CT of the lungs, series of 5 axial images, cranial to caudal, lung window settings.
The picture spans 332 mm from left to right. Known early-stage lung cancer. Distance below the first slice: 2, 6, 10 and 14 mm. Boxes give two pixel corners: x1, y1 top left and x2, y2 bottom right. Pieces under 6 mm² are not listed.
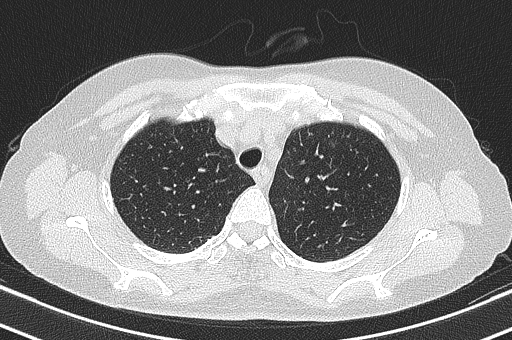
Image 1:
There is a nodule in the upper left lung, surrounded by aerated lung, toward the front, measuring about 7 x 4 mm on this slice. This slice lies near the upper end of the tumor. Location on the image: x1=331 y1=138 x2=335 y2=148.
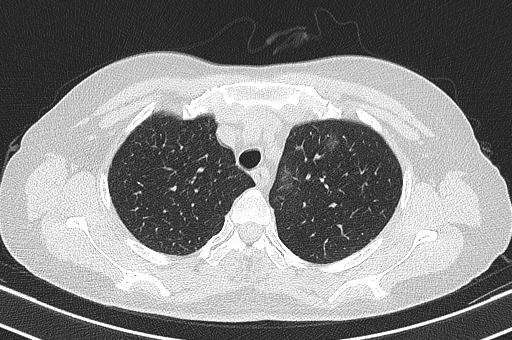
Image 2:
The outlined tumor is cut in two separate parts on this slice. The tumor lies in the upper left lung, surrounded by aerated lung, anteriorly. Part 1 measures about 1.2 x 1.2 cm. Part 2 measures about 3 x 3 mm. Part 1. Location on the image: x1=323 y1=134 x2=338 y2=149. Part 2. It lies within x1=327 y1=150 x2=330 y2=153.
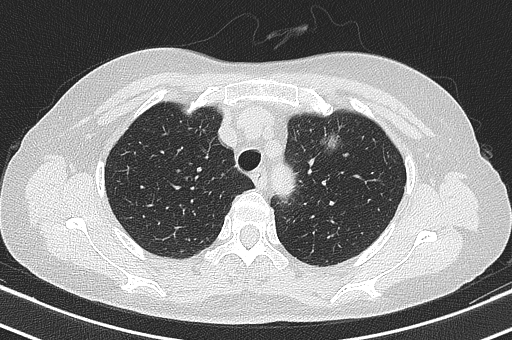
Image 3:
A nodule is seen within the upper left lung, with aerated lung around it, toward the front; it measures about 18 x 15 mm here. Position: x1=319 y1=132 x2=344 y2=154.
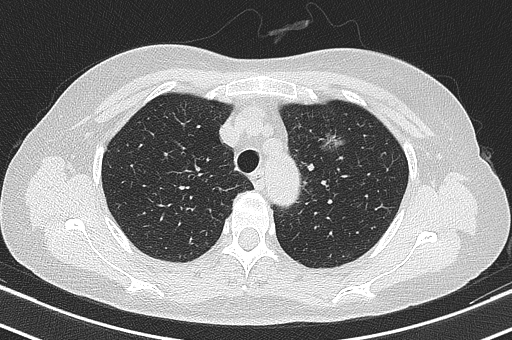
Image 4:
The nodule measures about 20 by 14 mm here. Position: x1=317 y1=133 x2=346 y2=154.
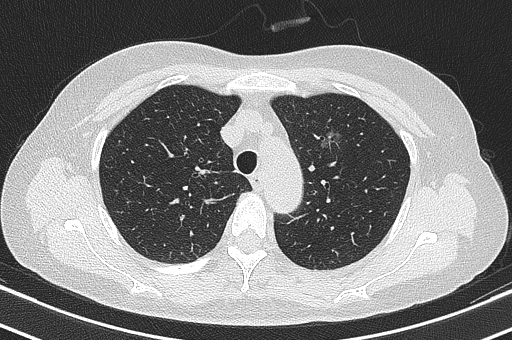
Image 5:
It measures about 1.4 x 1.4 cm on this slice. Position: x1=322 y1=131 x2=342 y2=152.
IMPRESSION: The nodule measures 2.0 x 1.4 cm at its widest and spans 19 mm craniocaudally. This is the known early-stage lung cancer.